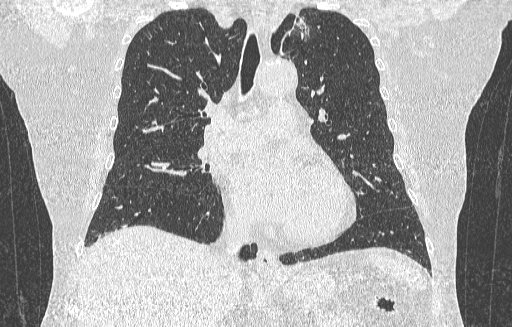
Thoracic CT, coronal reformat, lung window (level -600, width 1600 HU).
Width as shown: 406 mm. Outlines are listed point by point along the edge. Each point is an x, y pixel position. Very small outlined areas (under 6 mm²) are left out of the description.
On this image: This plane shows a lesion in the upper left lung, surrounded by aerated lung, about 26 x 23 mm. Its edge follows 297,15 303,15 305,18 308,18 311,23 313,21 316,32 315,37 312,42 306,42 304,39 303,41 296,41 295,39 290,37 289,34 291,32 290,29 291,21 294,19 294,16.
Summary: Primary lung cancer should be considered.